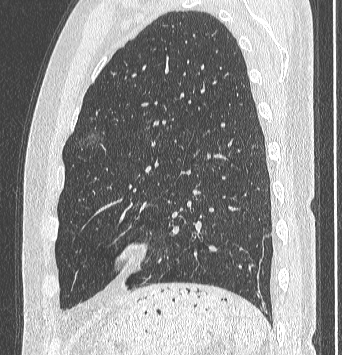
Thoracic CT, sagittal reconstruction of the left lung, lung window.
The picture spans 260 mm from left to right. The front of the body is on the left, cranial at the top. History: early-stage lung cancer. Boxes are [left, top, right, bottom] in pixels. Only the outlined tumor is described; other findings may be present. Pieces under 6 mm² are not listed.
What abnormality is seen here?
A ground-glass nodule is seen within the mid left lung, with aerated lung around it, anteriorly; it measures about 22 x 16 mm here. In keeping with the known early-stage lung cancer.
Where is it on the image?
Location on the image: [80, 130, 105, 150].